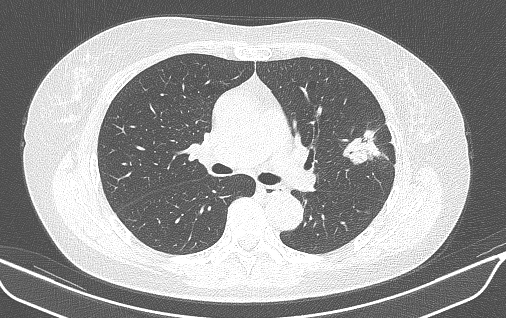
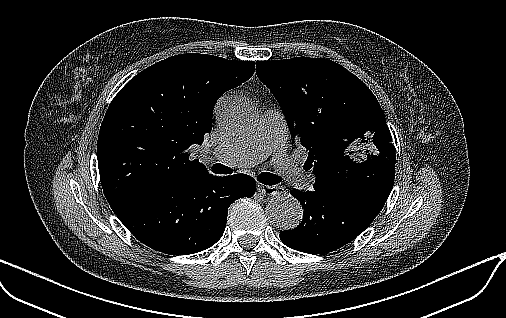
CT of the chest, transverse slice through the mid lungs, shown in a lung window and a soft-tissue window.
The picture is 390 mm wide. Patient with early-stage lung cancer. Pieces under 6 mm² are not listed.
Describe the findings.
A solid mass is seen within the mid left lung, with aerated lung around it; it measures about 31 by 27 mm here. In keeping with the known early-stage lung cancer.